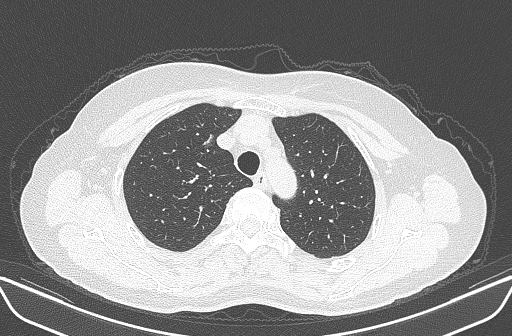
CT of the chest, axial image, lung window settings.
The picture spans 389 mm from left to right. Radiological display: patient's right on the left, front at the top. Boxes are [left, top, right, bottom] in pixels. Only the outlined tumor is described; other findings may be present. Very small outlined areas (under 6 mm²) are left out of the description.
- Findings: Nodule in the upper right lung, surrounded by aerated lung, anteriorly, about 12 by 9 mm in this plane.
- Position: It lies within [202, 135, 213, 146].
- Impression: Concerning for primary lung cancer.